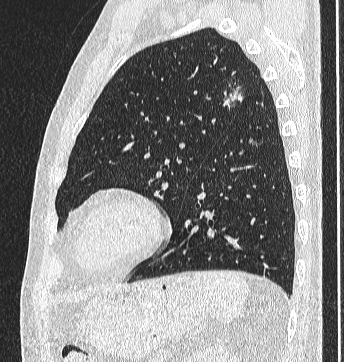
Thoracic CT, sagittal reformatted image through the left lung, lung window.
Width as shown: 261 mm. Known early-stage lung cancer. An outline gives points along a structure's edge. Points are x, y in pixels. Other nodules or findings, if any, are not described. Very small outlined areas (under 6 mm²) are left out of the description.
{"findings": "Nodule within the upper left lung, with aerated lung around it, posteriorly, about 25 by 20 mm in this plane.", "position": "Its edge follows 232,76 235,76 237,79 242,80 242,85 245,90 244,102 240,102 239,104 222,104 223,97 225,96 224,94 225,86 230,81.", "impression": "In keeping with the known early-stage lung cancer."}